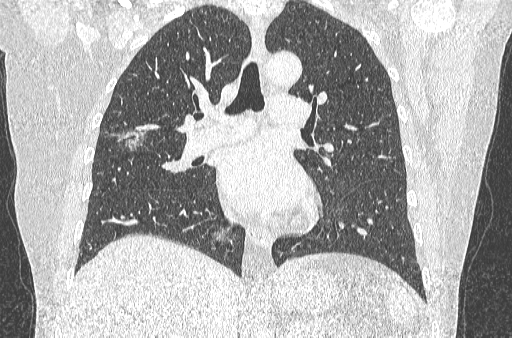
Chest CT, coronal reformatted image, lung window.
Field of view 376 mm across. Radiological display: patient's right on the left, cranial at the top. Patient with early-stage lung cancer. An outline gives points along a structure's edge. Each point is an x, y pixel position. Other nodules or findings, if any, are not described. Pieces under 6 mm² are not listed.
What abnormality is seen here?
There is a nodule in the mid right lung, surrounded by aerated lung, measuring about 22 x 20 mm on this plane. In keeping with the known early-stage lung cancer.
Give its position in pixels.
Outline: 131,128 135,129 137,132 139,131 139,129 145,129 146,132 146,139 138,147 138,150 132,149 131,146 121,146 120,142 118,141 118,132 120,132 121,129 126,129 127,132 128,129.